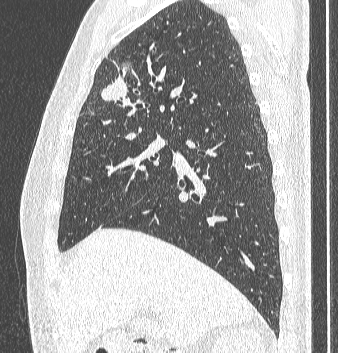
Chest CT, sagittal reconstruction through the right lung, lung window.
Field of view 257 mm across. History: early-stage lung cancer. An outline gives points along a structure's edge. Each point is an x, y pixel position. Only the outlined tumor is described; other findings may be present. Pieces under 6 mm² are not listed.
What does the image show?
There is a solid nodule in the upper right lung, surrounded by aerated lung, anteriorly, measuring about 38 by 27 mm on this plane. In keeping with the known early-stage lung cancer.
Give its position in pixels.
Outline: 130,62 134,63 135,73 131,76 131,79 129,79 128,75 125,78 128,83 127,106 124,106 121,99 104,102 101,95 103,88 107,87 111,79 119,77 116,64 118,63 119,66 120,63 122,66 127,66.